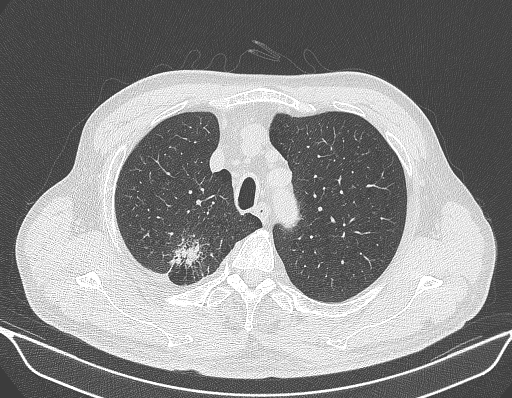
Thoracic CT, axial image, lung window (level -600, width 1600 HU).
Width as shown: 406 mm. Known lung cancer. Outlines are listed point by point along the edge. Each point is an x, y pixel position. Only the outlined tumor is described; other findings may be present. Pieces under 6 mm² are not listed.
Findings: The outlined tumor is cut in three separate parts on this slice. The tumor lies in the upper right lung, toward the back. Part 1 measures about 16 by 8 mm. Part 2 measures about 6 x 4 mm. Part 3 measures about 4 x 3 mm. The tumor is larger on the slices below. Part 1. Outline: (196, 243) (198, 243) (200, 245) (199, 250) (195, 251) (198, 256) (198, 260) (190, 261) (190, 259) (192, 258) (191, 255) (193, 250) (195, 249) (194, 245). Part 2. Its edge follows (172, 259) (178, 259) (178, 261) (172, 261). Part 3. Its outline runs through (185, 259) (188, 259) (188, 261) (185, 261).